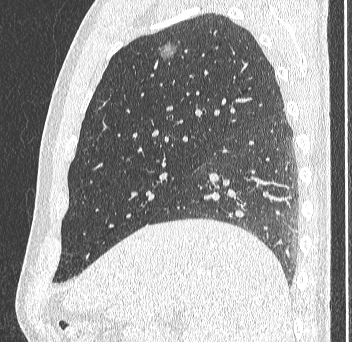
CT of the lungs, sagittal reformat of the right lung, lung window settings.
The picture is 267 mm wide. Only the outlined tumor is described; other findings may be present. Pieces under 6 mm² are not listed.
FINDINGS: A nodule is seen in the upper right lung, surrounded by aerated lung; it measures about 18 by 16 mm here.
IMPRESSION: Concerning for primary lung cancer.